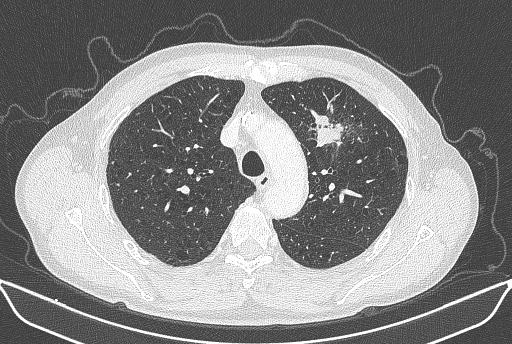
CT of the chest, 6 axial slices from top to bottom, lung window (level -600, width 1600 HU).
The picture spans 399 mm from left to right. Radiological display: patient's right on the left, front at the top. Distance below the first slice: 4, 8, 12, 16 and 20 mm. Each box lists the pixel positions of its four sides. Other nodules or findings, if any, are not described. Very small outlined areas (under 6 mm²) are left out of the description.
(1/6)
There is a solid nodule within the upper left lung, anteriorly, measuring about 2.3 x 1.9 cm on this slice.
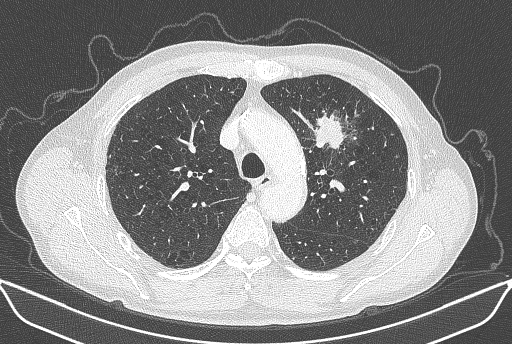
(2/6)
A solid nodule is seen in the upper left lung, surrounded by aerated lung, anteriorly; it measures about 27 x 21 mm here.
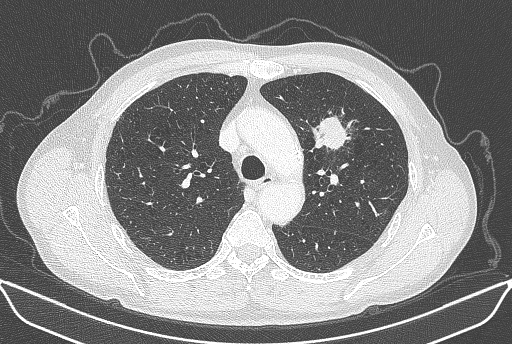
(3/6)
There is a solid nodule within the left lung, with aerated lung around it, toward the front, measuring about 2.6 x 2.2 cm on this slice.
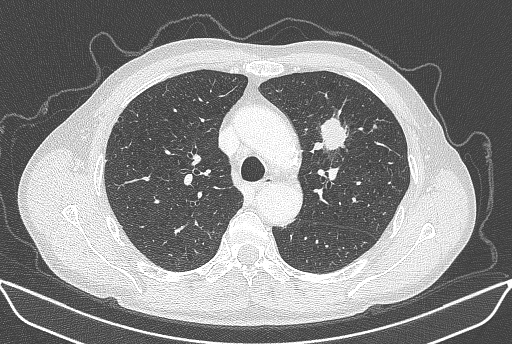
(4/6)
The solid nodule measures about 24 x 20 mm here.
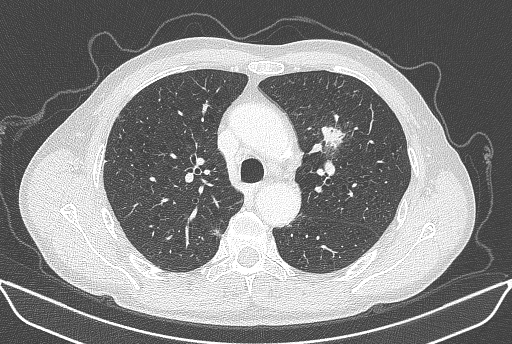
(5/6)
At this level it is about 21 by 17 mm.
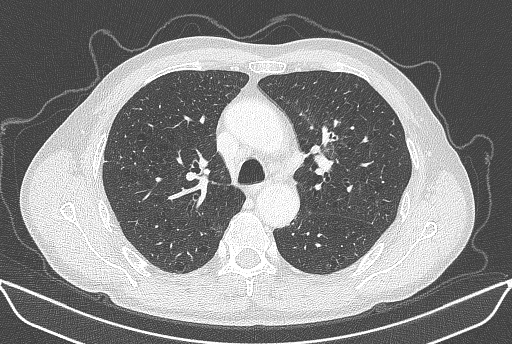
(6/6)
The nodule measures about 1.4 x 1.1 cm here. The tumor is larger on the slices above. Location on the image: left=322, top=128, right=337, bottom=143.
Summary: The solid nodule measures 2.6 x 2.2 cm at its widest and spans 25 mm craniocaudally. Suspicious for primary lung cancer.